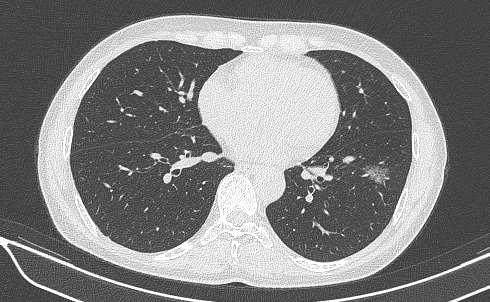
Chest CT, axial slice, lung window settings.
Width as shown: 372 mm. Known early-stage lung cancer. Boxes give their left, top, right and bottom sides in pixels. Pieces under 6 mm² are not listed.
Description: Nodule in the left lung, surrounded by aerated lung, about 20 x 16 mm in this plane. Location on the image: left=365, top=163, right=389, bottom=185.
Conclusion: This is the known early-stage lung cancer.